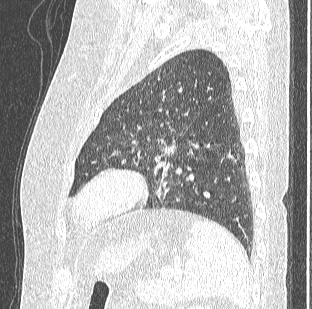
Thoracic CT, sagittal reformatted image through the left lung, lung window settings.
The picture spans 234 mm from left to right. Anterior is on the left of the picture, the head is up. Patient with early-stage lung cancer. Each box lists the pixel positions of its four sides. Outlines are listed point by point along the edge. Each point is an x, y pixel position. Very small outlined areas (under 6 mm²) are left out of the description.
The outlined tumor is cut in two separate parts on this plane. The tumor lies within the left lung, with aerated lung around it. Part 1 measures about 8 by 6 mm. Part 2 measures about 10 by 1 mm. This plane passes near the tumor's edge. Part 1. Its outline runs through (169, 145) (173, 148) (173, 151) (170, 154) (166, 151) (166, 148). Part 2. It lies within left=175, top=143, right=175, bottom=155.